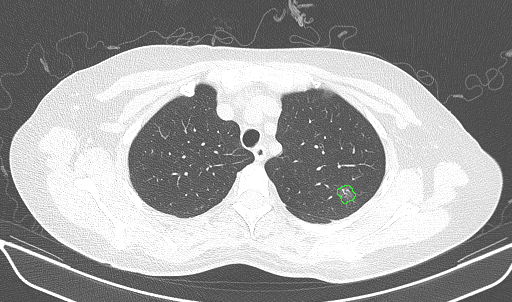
Chest CT, axial slice, lung window settings.
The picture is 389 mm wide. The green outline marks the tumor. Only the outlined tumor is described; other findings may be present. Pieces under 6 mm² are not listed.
Findings: A nodule is seen in the upper left lung, surrounded by aerated lung, toward the back; it measures about 14 x 13 mm here.
Impression: Concerning for primary lung cancer.